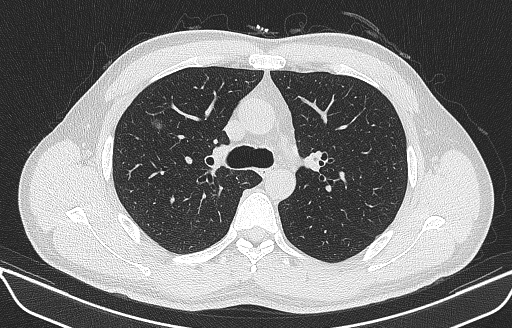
CT of the lungs, 4 axial slices from top to bottom, lung window.
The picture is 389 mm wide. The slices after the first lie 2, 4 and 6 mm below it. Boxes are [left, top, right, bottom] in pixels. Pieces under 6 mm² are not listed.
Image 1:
This slice shows a nodule within the right lung, with aerated lung around it, toward the front, about 10 by 9 mm. Location on the image: [151, 118, 162, 128].
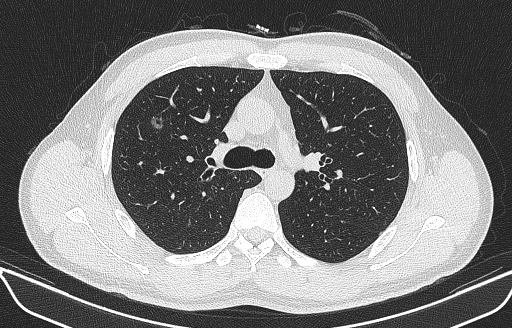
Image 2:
It measures about 11 by 10 mm on this slice. Its bounding box is [151, 117, 163, 129].
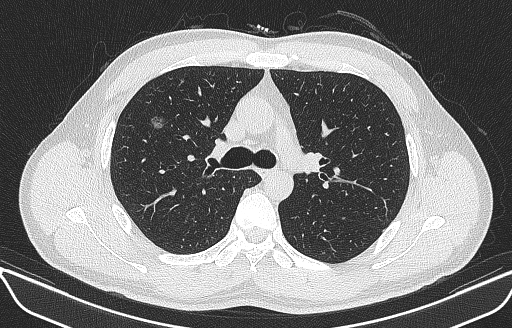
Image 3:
The nodule measures about 12 by 10 mm here. Location on the image: [150, 116, 164, 128].
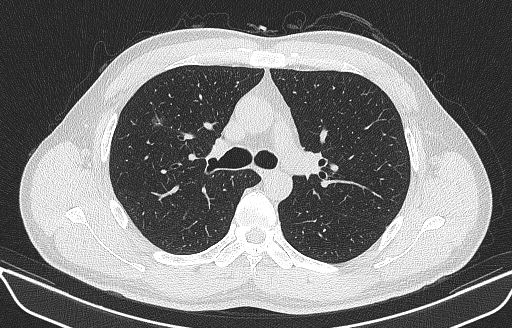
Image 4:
The nodule measures about 10 x 9 mm here. Position: [151, 117, 163, 127].
Impression: The nodule measures 12 by 10 mm at its widest and spans 10 mm craniocaudally. Primary lung cancer should be considered.